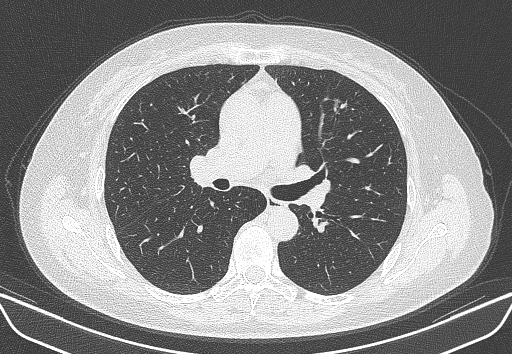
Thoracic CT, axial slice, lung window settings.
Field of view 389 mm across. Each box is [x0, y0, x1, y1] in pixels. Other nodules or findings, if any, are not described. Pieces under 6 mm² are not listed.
FINDINGS: This slice shows a nodule within the mid left lung, with aerated lung around it, toward the front, about 14 x 12 mm. Its bounding box is [333, 100, 349, 114].
IMPRESSION: Primary lung cancer should be considered.